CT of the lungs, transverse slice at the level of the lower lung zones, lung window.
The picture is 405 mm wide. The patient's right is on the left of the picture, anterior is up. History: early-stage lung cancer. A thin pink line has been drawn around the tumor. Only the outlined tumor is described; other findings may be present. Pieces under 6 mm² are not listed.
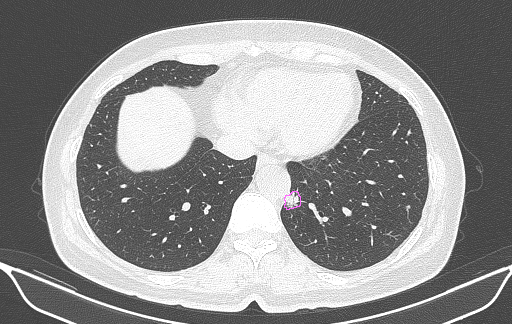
A solid nodule is seen within the lower left lung; it measures about 15 x 13 mm here. This is the known early-stage lung cancer.